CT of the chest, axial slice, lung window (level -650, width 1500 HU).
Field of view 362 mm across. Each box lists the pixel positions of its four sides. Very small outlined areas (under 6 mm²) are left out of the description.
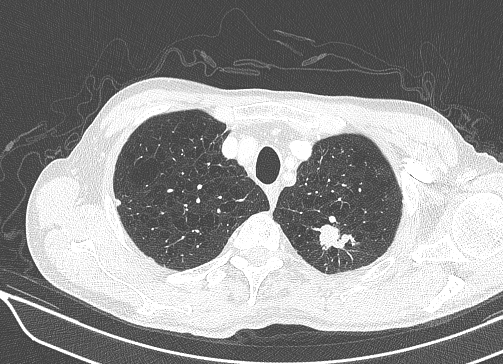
Findings: Solid nodule within the upper left lung, with aerated lung around it, posteriorly, about 24 x 20 mm in this plane. It lies within left=319, top=224, right=351, bottom=247.
Conclusion: Primary lung cancer should be considered.